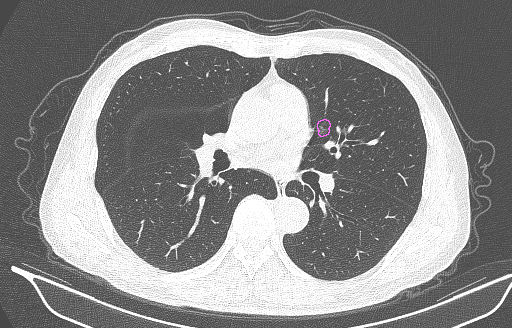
Thoracic CT, axial image, lung window.
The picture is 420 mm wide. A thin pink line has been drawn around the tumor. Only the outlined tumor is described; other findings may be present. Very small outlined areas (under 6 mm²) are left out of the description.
Findings: There is a nodule within the mid left lung, with aerated lung around it, measuring about 14 x 10 mm on this slice.
Conclusion: Concerning for primary lung cancer.